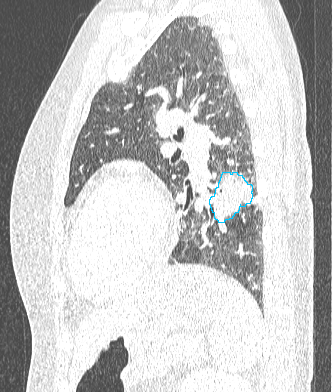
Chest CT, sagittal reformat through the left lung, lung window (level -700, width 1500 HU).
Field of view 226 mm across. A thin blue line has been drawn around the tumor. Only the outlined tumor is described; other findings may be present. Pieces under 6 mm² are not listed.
This plane shows a solid mass in the lower left lung, posteriorly, about 35 x 26 mm. Concerning for primary lung cancer.